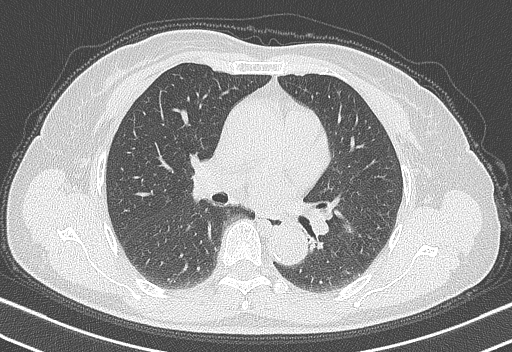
Chest CT, transverse slice through the mid lungs, lung window.
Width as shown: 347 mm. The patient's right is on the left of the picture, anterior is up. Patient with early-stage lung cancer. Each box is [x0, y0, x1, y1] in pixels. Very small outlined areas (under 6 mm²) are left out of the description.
A nodule is seen within the mid left lung, with aerated lung around it, posteriorly; it measures about 8 x 7 mm here. Location on the image: [344, 222, 353, 233]. This is the known early-stage lung cancer.